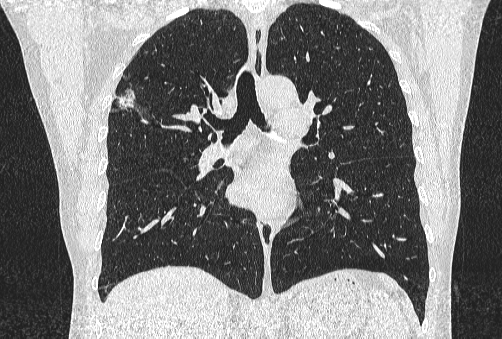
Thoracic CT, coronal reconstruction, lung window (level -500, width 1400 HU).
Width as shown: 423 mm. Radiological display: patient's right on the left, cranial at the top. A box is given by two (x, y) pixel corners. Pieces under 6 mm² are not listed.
Description: A solid nodule is seen within the right lung, with aerated lung around it; it measures about 18 x 16 mm here. Position: (117, 86)-(137, 104).
Conclusion: Concerning for primary lung cancer.